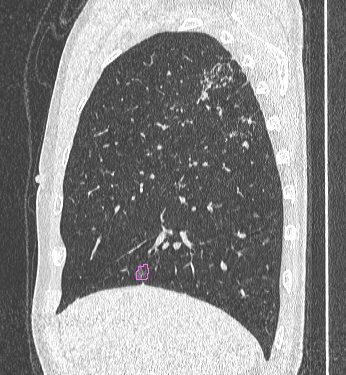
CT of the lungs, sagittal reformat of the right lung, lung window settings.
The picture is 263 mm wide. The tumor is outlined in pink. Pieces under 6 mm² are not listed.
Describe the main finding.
This plane shows a nodule in the lower right lung, surrounded by aerated lung, about 13 x 10 mm. Concerning for primary lung cancer.